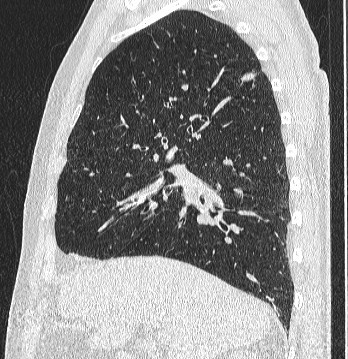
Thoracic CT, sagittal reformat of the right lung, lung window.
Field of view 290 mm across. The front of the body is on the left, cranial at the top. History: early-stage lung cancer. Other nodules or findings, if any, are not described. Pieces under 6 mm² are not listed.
This plane shows a nodule within the upper right lung, with aerated lung around it, toward the back, about 16 by 9 mm. Only the margin of the tumor lies in this plane.